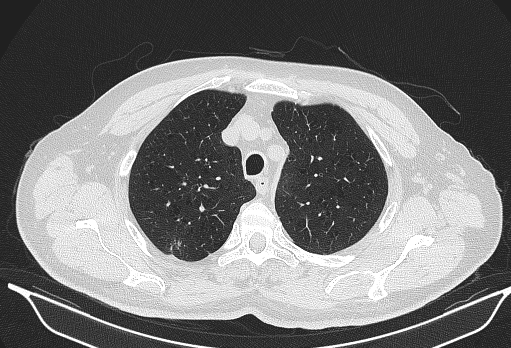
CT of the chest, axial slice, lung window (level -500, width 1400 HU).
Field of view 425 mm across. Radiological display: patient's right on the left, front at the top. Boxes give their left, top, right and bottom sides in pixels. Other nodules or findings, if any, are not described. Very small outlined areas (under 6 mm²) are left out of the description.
On this image: There is a nodule in the upper right lung, surrounded by aerated lung, toward the back, measuring about 9 x 8 mm on this slice. This slice lies near the upper end of the tumor. It lies within left=173, top=240, right=182, bottom=249.